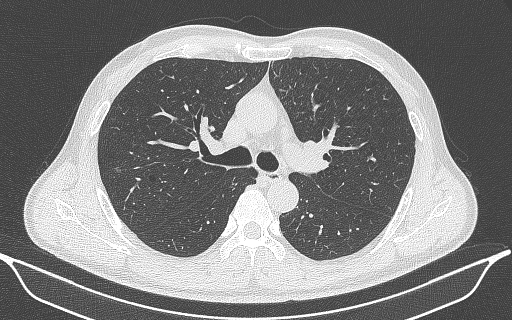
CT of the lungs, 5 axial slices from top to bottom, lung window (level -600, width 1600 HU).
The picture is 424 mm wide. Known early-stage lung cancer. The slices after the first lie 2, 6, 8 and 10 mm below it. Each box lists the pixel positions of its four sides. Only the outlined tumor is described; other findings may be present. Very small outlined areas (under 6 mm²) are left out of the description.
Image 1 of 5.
This slice shows a nodule in the right lung, surrounded by aerated lung, about 10 x 7 mm. This slice lies near the upper end of the tumor. It lies within left=117, top=165, right=127, bottom=172.
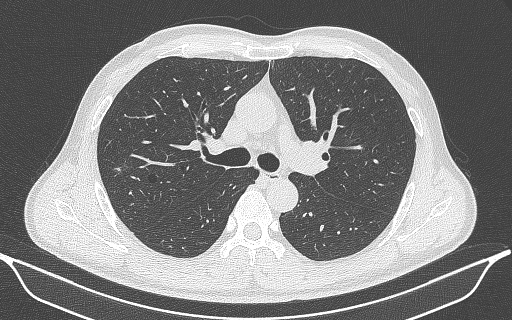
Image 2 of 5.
It measures about 15 x 10 mm on this slice. It lies within left=114, top=164, right=128, bottom=179.
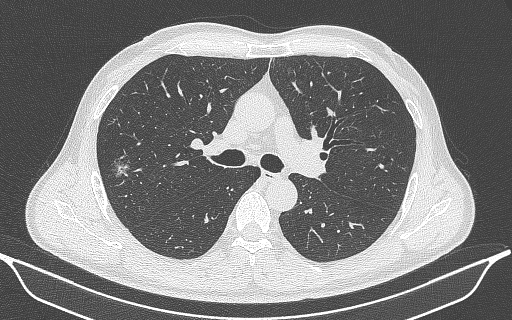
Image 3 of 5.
This slice shows a nodule within the mid right lung, with aerated lung around it, about 17 x 15 mm. It lies within left=113, top=162, right=130, bottom=180.
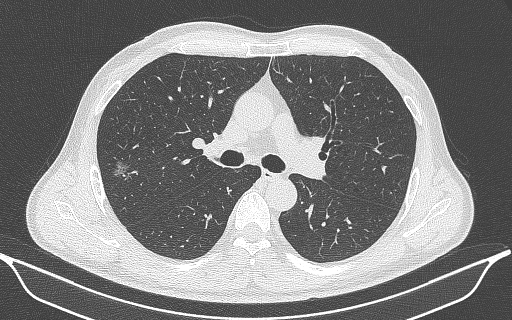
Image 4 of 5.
It measures about 1.5 x 1.4 cm on this slice. It lies within left=114, top=161, right=129, bottom=178.
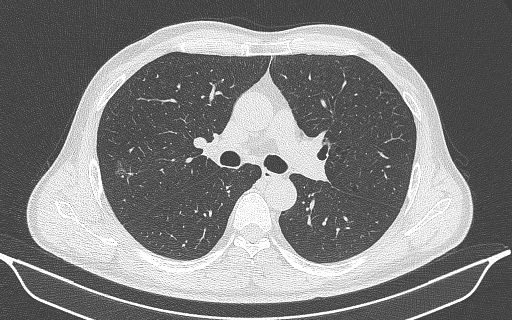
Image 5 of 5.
It measures about 14 by 9 mm on this slice. Position: left=116, top=160, right=125, bottom=176.
Summary: Nodule measuring 17 by 15 mm on its widest slice and 15 mm from top to bottom, volume about 1.4 mL. This is the known early-stage lung cancer.